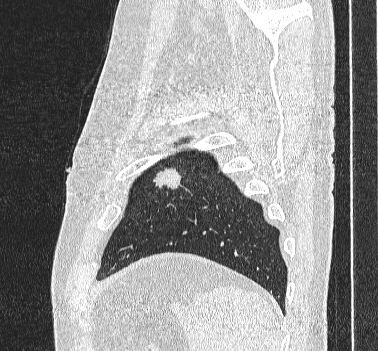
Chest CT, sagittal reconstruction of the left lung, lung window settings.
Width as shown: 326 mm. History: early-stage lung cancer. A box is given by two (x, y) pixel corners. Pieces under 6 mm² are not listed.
FINDINGS: There is a solid nodule in the left lung, surrounded by aerated lung, measuring about 2.7 x 2.3 cm on this plane. Its bounding box is (153, 166)-(182, 191).
Summary: This is the known early-stage lung cancer.